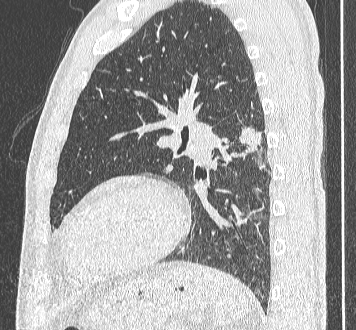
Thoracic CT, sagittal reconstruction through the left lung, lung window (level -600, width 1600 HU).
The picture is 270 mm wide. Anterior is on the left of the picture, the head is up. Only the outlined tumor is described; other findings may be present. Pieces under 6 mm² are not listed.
A solid nodule is seen within the mid left lung, with aerated lung around it, toward the back; it measures about 22 by 20 mm here. Concerning for primary lung cancer.